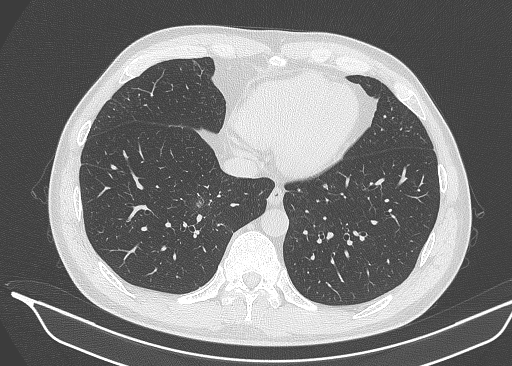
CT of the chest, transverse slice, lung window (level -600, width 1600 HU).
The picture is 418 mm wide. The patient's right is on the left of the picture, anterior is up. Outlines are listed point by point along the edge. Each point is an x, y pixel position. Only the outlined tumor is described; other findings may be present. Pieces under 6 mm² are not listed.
{"findings": "Lesion within the lower right lung, with aerated lung around it, about 11 x 7 mm in this plane. The tumor is larger on the slices below.", "position": "200,198 204,198 205,200 206,203 205,209 200,206 199,201 196,201 197,199."}